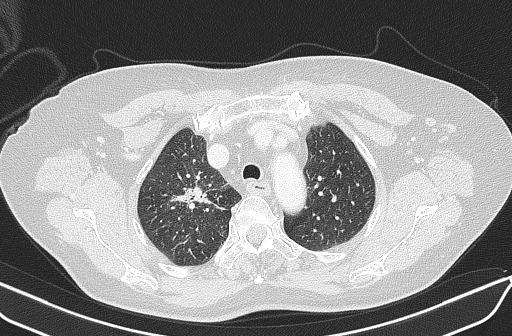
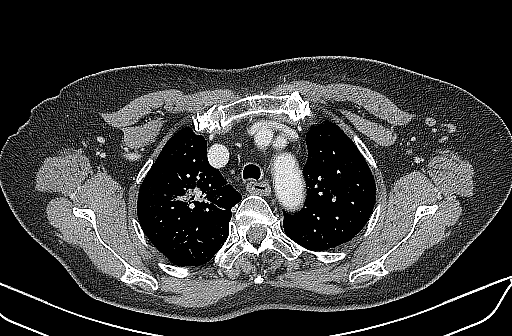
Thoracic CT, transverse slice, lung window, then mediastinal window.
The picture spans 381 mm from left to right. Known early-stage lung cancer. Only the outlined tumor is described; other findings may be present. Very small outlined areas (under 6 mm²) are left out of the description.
{"findings": "This slice shows a lesion in the upper right lung, surrounded by aerated lung, about 2.8 x 1.7 cm.", "impression": "In keeping with the known early-stage lung cancer."}